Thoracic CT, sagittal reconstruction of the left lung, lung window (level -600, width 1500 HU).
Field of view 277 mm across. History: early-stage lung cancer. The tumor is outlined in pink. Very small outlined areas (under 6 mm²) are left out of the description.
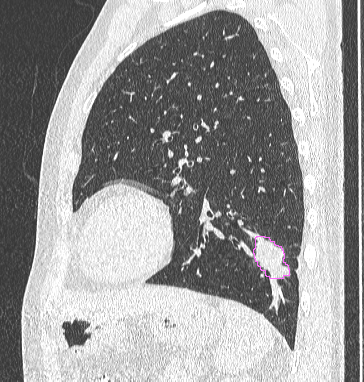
This plane shows a solid nodule in the lower left lung, surrounded by aerated lung, toward the back, about 37 by 22 mm. In keeping with the known early-stage lung cancer.